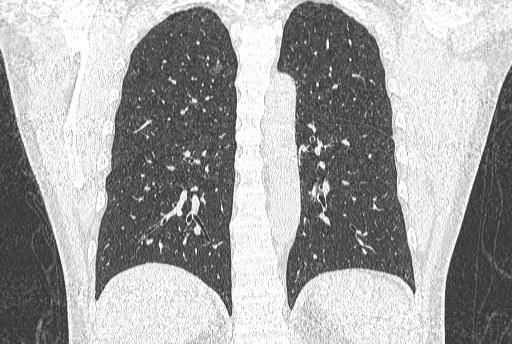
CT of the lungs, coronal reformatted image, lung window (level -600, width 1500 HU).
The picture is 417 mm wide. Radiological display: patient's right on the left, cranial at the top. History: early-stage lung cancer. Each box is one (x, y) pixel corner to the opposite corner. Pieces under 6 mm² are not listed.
On this image: There is a nodule in the upper right lung, measuring about 10 by 9 mm on this plane. Location on the image: (213, 63) to (223, 73).
Summary: This is the known early-stage lung cancer.